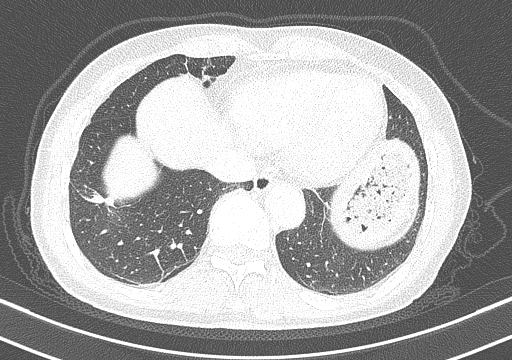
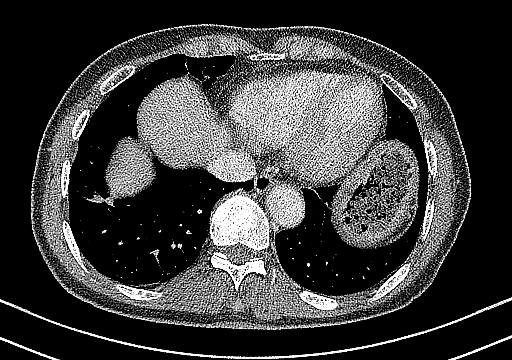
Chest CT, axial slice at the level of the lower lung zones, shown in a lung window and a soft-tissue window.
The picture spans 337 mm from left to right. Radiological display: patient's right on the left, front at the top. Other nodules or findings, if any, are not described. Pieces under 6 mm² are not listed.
- Findings: There is a lesion within the lower right lung, measuring about 2.4 x 1.2 cm on this slice. This slice lies near the lower end of the tumor.